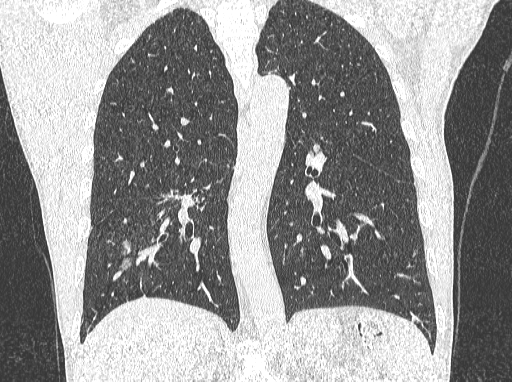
Thoracic CT, coronal reformat, lung window settings.
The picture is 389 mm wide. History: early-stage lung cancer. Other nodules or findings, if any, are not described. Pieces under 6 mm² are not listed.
- Findings: A lesion is seen within the lower right lung, with aerated lung around it; it measures about 2.3 x 1.2 cm here. Only the margin of the tumor lies in this plane.